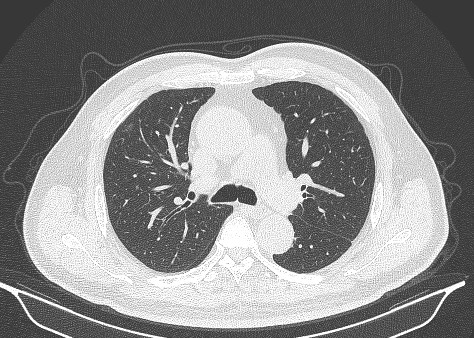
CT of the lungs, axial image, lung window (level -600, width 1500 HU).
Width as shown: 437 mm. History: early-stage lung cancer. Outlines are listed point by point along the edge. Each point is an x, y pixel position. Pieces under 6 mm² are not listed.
This slice shows a nodule within the right lung, with aerated lung around it, toward the front, about 16 x 14 mm. Outline: 124,124 130,124 133,127 134,133 133,135 129,136 128,138 125,137 123,138 121,133 121,127. In keeping with the known early-stage lung cancer.